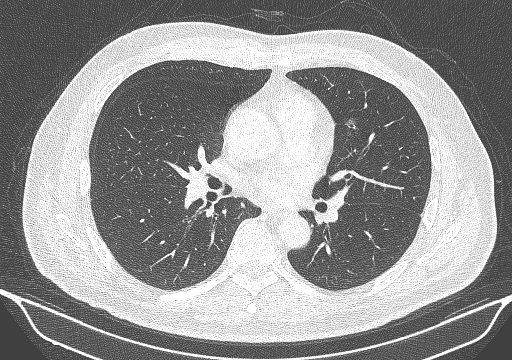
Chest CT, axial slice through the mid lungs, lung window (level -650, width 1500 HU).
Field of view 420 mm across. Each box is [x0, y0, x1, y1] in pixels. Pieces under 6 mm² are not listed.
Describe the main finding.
There is a nodule in the mid left lung, surrounded by aerated lung, toward the front, measuring about 12 x 9 mm on this slice. Primary lung cancer should be considered.
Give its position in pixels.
It lies within [345, 119, 358, 128].